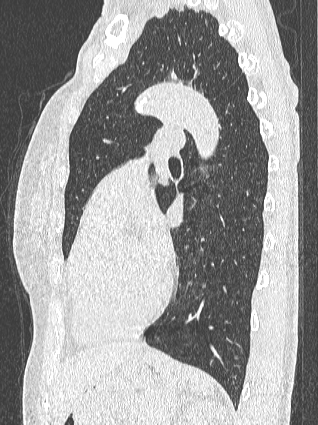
Thoracic CT, sagittal reformat through the left lung, lung window (level -600, width 1600 HU).
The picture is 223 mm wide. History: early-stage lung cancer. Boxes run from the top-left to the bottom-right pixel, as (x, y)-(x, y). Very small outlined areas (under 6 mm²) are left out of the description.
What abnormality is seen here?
The outlined tumor is cut in two separate parts on this plane. The tumor lies within the upper left lung. Part 1 measures about 6 by 6 mm. Part 2 measures about 5 x 5 mm. Only the margin of the tumor lies in this plane.
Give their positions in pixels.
Part 1. Its bounding box is (185, 81)-(192, 87). Part 2. It lies within (190, 73)-(195, 79).